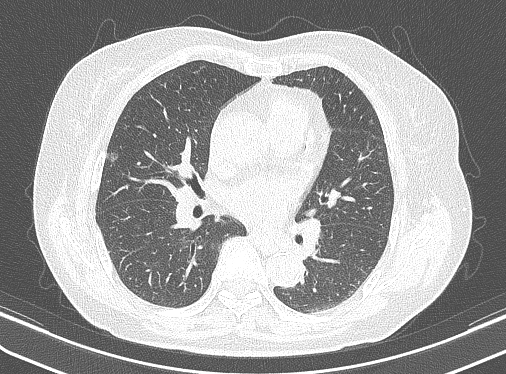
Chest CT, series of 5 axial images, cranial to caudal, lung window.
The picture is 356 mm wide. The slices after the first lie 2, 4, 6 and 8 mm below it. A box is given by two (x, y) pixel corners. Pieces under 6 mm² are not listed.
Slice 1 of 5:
Nodule within the right lung, about 9 by 8 mm in this plane. Location on the image: (107, 152)-(118, 161).
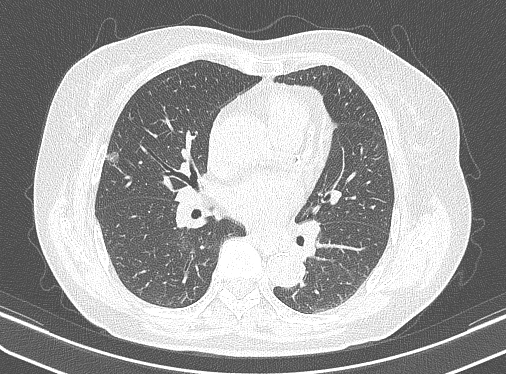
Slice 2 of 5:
The nodule measures about 11 by 9 mm here. It lies within (106, 150)-(120, 163).
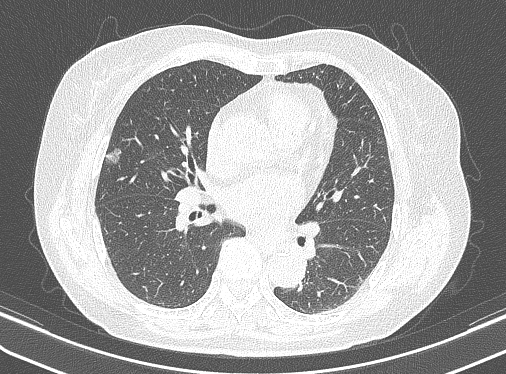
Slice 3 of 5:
It measures about 13 x 11 mm on this slice. Location on the image: (106, 148)-(121, 163).
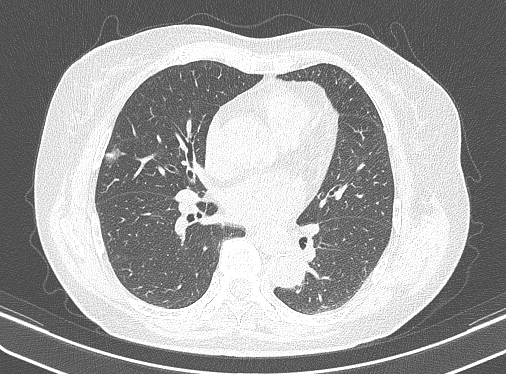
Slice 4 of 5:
This slice shows a nodule in the right lung, about 1.2 x 1.0 cm. Location on the image: (106, 149)-(121, 161).
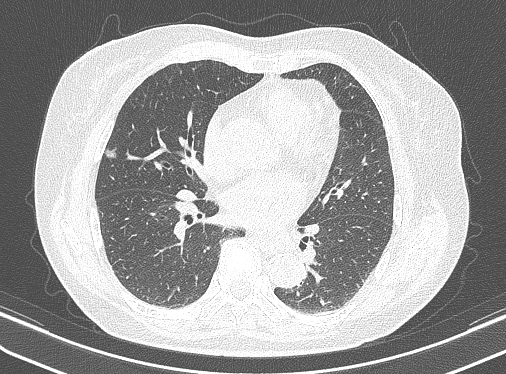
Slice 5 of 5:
This slice shows a nodule within the right lung, about 10 x 9 mm. It lies within (105, 146)-(117, 158).
Summary: The nodule measures 1.3 x 1.1 cm at its widest and spans 16 mm craniocaudally. Primary lung cancer should be considered.